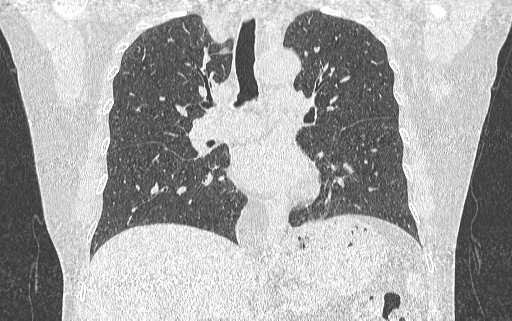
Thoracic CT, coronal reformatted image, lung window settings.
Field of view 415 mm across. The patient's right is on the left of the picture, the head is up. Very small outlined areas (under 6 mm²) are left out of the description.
- Findings: Nodule within the upper right lung, about 1.8 x 1.1 cm in this plane.
- Impression: Suspicious for primary lung cancer.